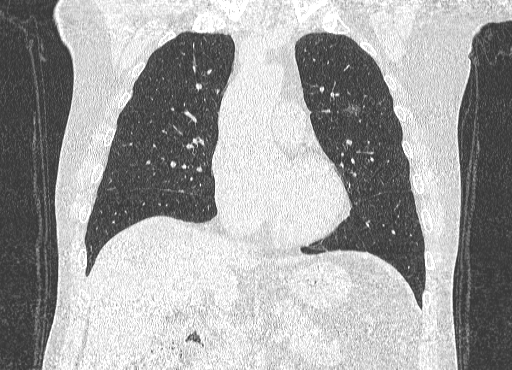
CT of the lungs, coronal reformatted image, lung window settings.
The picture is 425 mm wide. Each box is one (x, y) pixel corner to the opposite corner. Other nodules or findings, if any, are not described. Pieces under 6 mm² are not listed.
A nodule is seen in the left lung, surrounded by aerated lung; it measures about 1.7 x 1.4 cm here. Location on the image: (344, 101) to (362, 117). Primary lung cancer should be considered.